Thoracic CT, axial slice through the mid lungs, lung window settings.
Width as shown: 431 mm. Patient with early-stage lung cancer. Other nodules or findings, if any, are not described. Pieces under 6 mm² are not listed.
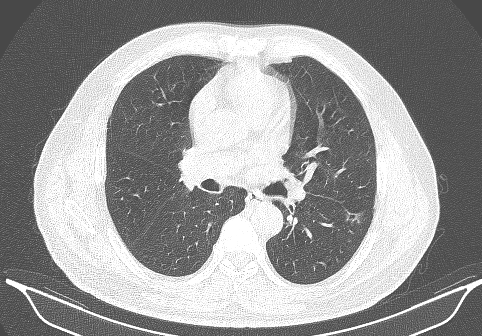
On this image: There is a nodule within the mid left lung, with aerated lung around it, posteriorly, measuring about 2.0 x 1.4 cm on this slice.
Summary: This is the known early-stage lung cancer.